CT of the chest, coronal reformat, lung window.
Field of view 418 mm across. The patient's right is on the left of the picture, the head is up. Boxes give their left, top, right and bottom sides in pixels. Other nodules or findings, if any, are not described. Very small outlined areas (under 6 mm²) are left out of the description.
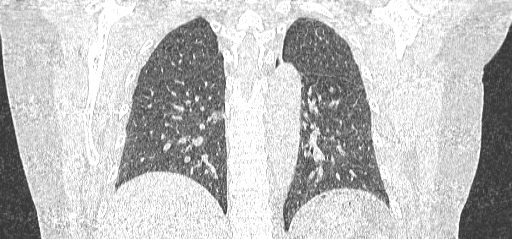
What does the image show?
There is a nodule in the mid right lung, measuring about 13 by 12 mm on this plane. Suspicious for primary lung cancer.
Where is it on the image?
Position: left=211, top=108, right=225, bottom=121.